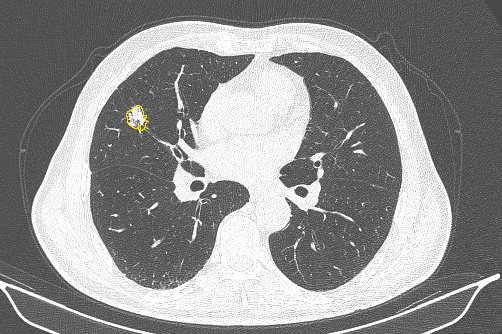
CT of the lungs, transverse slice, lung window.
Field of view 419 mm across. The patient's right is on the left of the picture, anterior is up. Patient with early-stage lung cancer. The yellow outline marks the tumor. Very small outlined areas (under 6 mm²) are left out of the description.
{"findings": "A solid nodule is seen within the mid right lung, with aerated lung around it, toward the front; it measures about 2.0 x 1.6 cm here.", "impression": "This is the known early-stage lung cancer."}